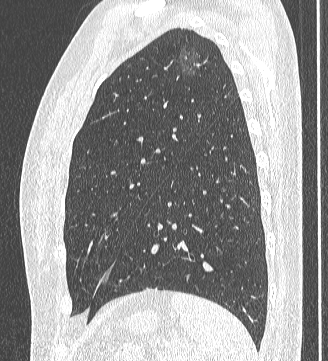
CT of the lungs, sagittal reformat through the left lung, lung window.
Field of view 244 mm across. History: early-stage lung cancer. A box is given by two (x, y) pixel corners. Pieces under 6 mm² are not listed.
Description: Nodule in the upper left lung, surrounded by aerated lung, about 23 x 20 mm in this plane. Location on the image: (174, 47)-(200, 76).
Summary: This is the known early-stage lung cancer.